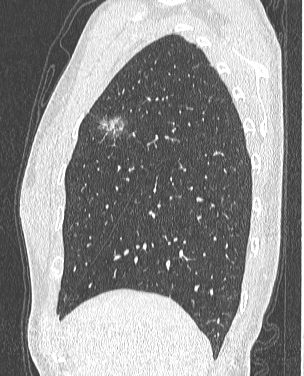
Thoracic CT, sagittal reconstruction through the right lung, lung window.
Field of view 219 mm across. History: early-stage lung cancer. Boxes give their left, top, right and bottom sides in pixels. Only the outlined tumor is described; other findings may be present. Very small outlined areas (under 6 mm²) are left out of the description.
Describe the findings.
There is a nodule within the right lung, with aerated lung around it, measuring about 2.4 x 2.2 cm on this plane. This is the known early-stage lung cancer.
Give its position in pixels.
Its bounding box is left=98, top=115, right=129, bottom=140.